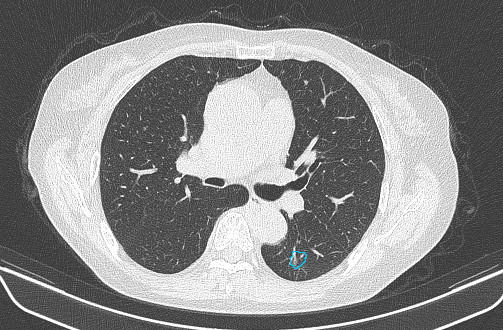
CT of the chest, axial image, lung window.
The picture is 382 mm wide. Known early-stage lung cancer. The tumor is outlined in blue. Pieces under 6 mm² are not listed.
A nodule is seen within the mid left lung, with aerated lung around it, toward the back; it measures about 1.3 x 1.1 cm here. In keeping with the known early-stage lung cancer.